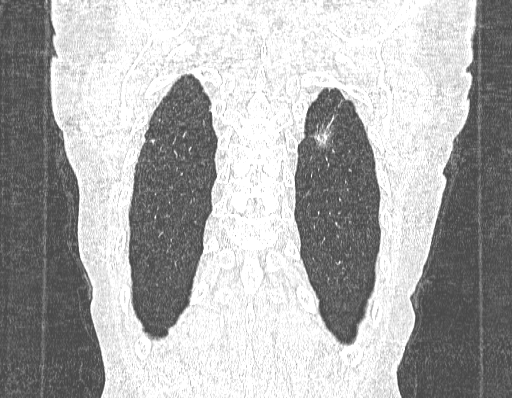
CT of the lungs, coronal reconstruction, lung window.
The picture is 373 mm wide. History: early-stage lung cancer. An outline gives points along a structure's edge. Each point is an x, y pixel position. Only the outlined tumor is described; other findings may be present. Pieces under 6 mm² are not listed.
Findings: Nodule in the left lung, surrounded by aerated lung, about 20 by 18 mm in this plane. Its edge follows 321,124 329,124 331,128 331,134 329,135 329,140 326,142 328,147 316,146 314,139 308,139 308,137 312,133 314,133 320,127.
Conclusion: In keeping with the known early-stage lung cancer.